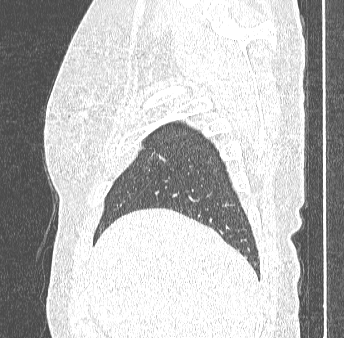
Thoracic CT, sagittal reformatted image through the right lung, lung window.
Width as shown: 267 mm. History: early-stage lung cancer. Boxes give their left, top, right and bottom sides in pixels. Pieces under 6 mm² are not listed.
There is a nodule in the right lung, surrounded by aerated lung, measuring about 6 by 4 mm on this plane. Only the margin of the tumor lies in this plane. Location on the image: left=160, top=156, right=164, bottom=162.